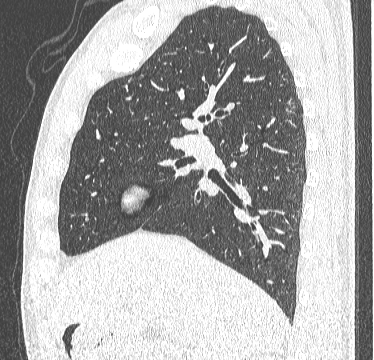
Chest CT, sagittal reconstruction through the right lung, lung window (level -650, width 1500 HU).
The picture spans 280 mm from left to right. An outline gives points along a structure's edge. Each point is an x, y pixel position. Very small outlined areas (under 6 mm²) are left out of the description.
- Findings: A nodule is seen in the right lung, surrounded by aerated lung, toward the back; it measures about 9 x 4 mm here. This plane passes near the tumor's edge.
- Position: Its edge follows (294, 105) (296, 105) (298, 111) (296, 116) (293, 108).